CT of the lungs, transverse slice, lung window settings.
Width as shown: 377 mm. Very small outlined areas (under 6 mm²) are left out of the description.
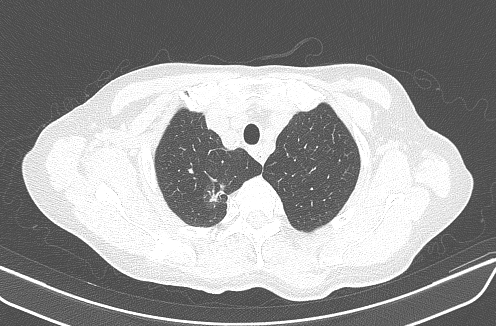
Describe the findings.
This slice shows a nodule within the upper right lung, toward the back, about 22 by 17 mm. Suspicious for primary lung cancer.